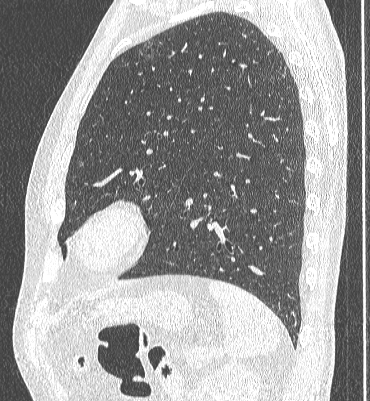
Thoracic CT, sagittal reconstruction of the left lung, lung window (level -650, width 1500 HU).
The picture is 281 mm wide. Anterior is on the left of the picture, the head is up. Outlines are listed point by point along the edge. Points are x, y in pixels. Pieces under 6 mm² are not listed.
- Findings: A lesion is seen in the upper left lung, anteriorly; it measures about 2.7 x 2.1 cm here.
- Position: 147,38 162,38 167,43 162,60 157,60 153,62 147,62 145,60 137,60 136,49 139,49 141,45 145,45.
- Impression: Primary lung cancer should be considered.